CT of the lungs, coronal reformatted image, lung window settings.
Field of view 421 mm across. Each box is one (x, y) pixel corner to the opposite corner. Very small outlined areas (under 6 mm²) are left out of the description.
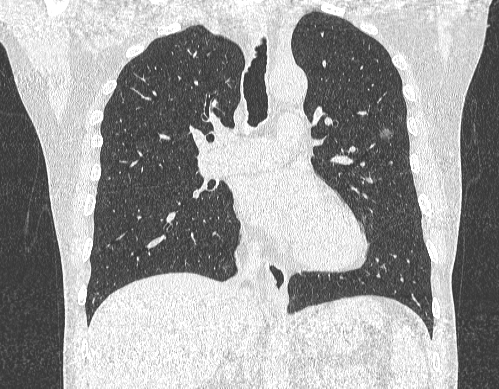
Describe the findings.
A nodule is seen within the left lung, with aerated lung around it; it measures about 10 x 9 mm here. Suspicious for primary lung cancer.
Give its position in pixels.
Its bounding box is (381, 128) to (391, 139).